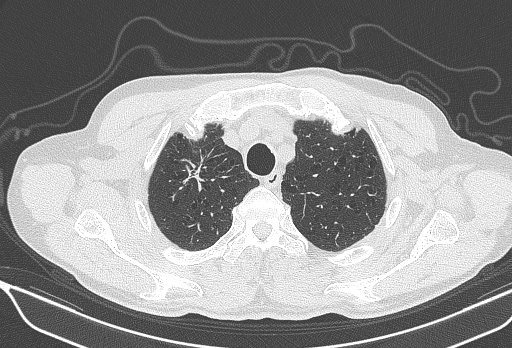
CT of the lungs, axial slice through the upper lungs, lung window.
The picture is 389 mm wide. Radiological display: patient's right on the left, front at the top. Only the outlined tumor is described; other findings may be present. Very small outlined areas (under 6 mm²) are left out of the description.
On this image: A solid nodule is seen in the upper right lung, surrounded by aerated lung; it measures about 18 x 15 mm here.
IMPRESSION: Concerning for primary lung cancer.